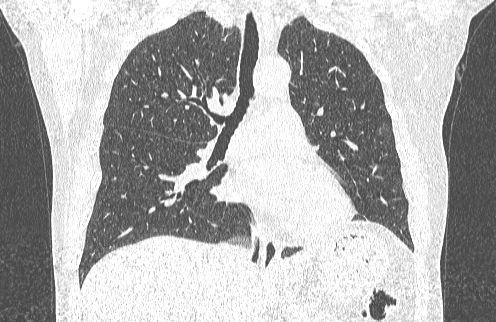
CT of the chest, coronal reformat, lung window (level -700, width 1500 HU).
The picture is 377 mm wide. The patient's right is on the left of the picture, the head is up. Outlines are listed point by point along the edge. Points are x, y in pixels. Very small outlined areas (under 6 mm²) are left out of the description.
- Findings: There is a nodule in the mid left lung, surrounded by aerated lung, measuring about 12 x 9 mm on this plane. Only the margin of the tumor lies in this plane.
- Position: Its outline runs through (384, 120) (386, 121) (388, 128) (383, 127) (382, 132) (380, 133) (376, 131) (375, 126) (377, 125) (379, 129).